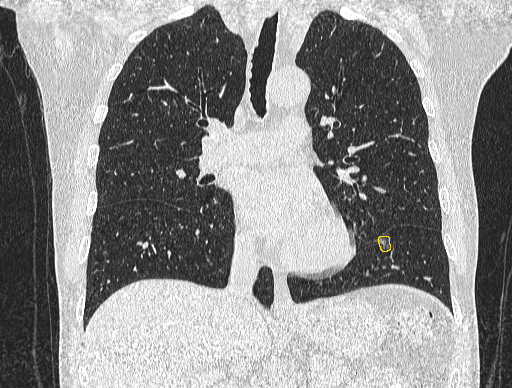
CT of the chest, coronal reconstruction, lung window (level -500, width 1400 HU).
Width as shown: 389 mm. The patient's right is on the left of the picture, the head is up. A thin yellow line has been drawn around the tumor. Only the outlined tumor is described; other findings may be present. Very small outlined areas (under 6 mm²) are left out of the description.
There is a nodule in the lower left lung, surrounded by aerated lung, measuring about 12 x 9 mm on this plane. Suspicious for primary lung cancer.